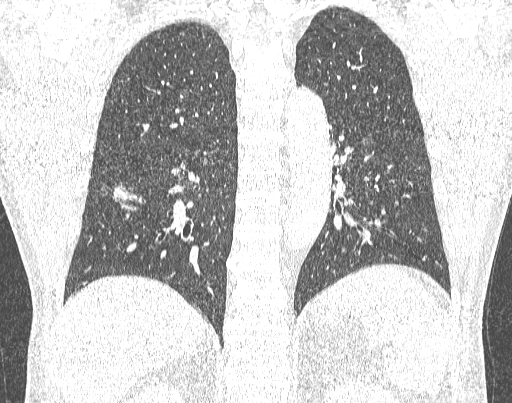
Chest CT, coronal reformatted image, lung window settings.
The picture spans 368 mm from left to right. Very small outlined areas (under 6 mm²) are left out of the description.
A solid nodule is seen in the right lung, surrounded by aerated lung; it measures about 18 x 18 mm here. Concerning for primary lung cancer.